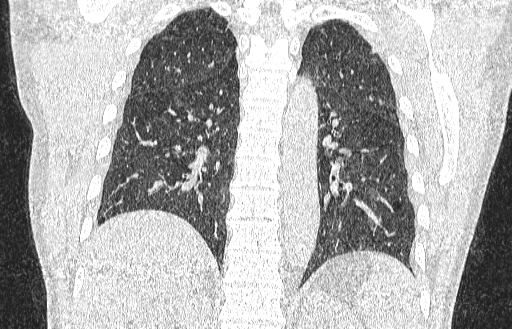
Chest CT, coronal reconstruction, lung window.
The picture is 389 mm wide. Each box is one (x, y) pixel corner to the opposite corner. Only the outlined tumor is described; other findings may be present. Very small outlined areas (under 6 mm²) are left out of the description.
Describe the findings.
Nodule in the mid right lung, surrounded by aerated lung, about 8 by 6 mm in this plane. Suspicious for primary lung cancer.
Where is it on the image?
Location on the image: (176, 100) to (184, 106).